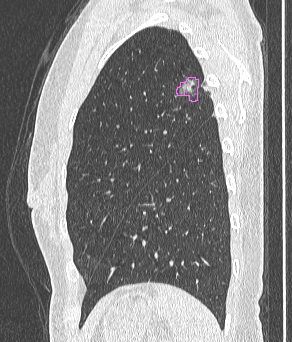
Thoracic CT, sagittal reformat of the left lung, lung window.
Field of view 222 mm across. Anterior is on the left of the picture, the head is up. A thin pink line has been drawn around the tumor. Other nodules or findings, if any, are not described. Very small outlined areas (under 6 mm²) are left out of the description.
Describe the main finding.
A nodule is seen within the upper left lung, with aerated lung around it, posteriorly; it measures about 19 x 17 mm here. Suspicious for primary lung cancer.